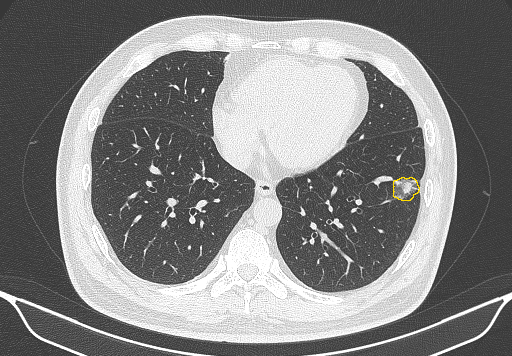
CT of the lungs, axial slice, lung window settings.
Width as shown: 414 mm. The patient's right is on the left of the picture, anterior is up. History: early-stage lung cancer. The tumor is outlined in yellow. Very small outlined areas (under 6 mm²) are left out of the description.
A nodule is seen in the lower left lung, surrounded by aerated lung; it measures about 21 by 19 mm here. This is the known early-stage lung cancer.